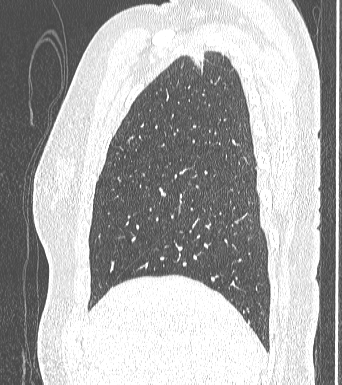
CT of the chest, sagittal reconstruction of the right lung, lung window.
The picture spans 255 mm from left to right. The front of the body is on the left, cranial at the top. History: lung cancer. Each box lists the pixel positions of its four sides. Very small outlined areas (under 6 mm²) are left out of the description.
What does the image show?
Lesion in the upper right lung, about 1.6 x 1.4 cm in this plane. This plane passes near the tumor's edge.
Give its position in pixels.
Position: left=187, top=47, right=204, bottom=67.